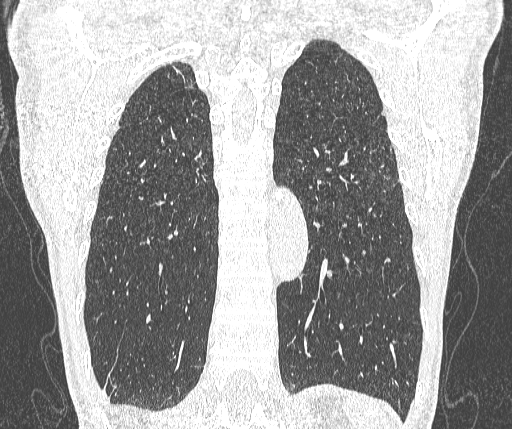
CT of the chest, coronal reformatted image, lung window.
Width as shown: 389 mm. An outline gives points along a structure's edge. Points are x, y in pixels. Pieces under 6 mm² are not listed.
There is a nodule within the mid left lung, with aerated lung around it, measuring about 8 x 6 mm on this plane. This plane passes near the tumor's edge. Outline: 387,174 389,175 391,174 393,176 392,182 389,182 388,179 384,178 384,176.